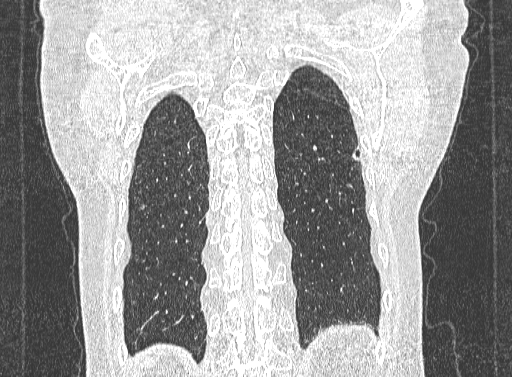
CT of the chest, coronal reformat, lung window.
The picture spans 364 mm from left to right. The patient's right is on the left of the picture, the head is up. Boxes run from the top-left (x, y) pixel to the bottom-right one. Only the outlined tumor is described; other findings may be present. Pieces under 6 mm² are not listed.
Nodule in the mid left lung, about 12 by 9 mm in this plane. Location on the image: (352, 148) to (363, 162). Primary lung cancer should be considered.